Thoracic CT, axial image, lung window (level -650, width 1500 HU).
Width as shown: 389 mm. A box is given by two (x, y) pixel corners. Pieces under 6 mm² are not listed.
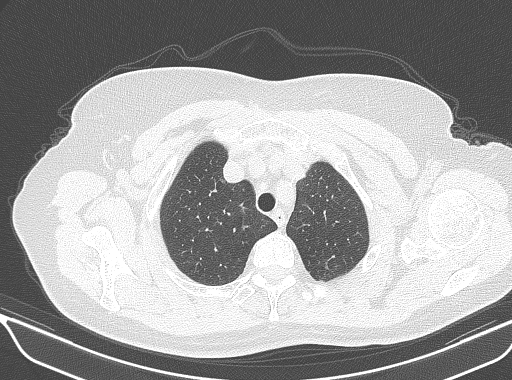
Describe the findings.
This slice shows a nodule within the upper right lung, with aerated lung around it, about 10 x 8 mm. The tumor is larger on the slices above.
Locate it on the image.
Position: (195, 223)-(206, 233).